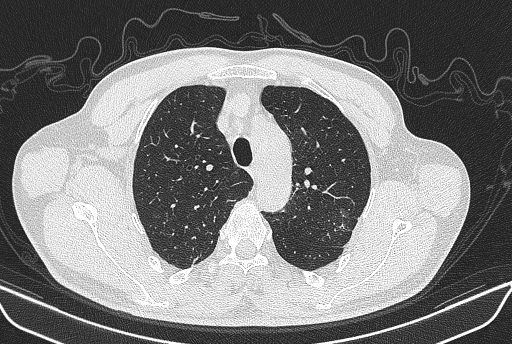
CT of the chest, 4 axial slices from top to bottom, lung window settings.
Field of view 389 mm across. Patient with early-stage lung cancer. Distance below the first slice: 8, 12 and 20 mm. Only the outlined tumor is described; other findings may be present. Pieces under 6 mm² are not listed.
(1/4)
A nodule is seen within the upper left lung, posteriorly; it measures about 1.7 x 1.5 cm here.
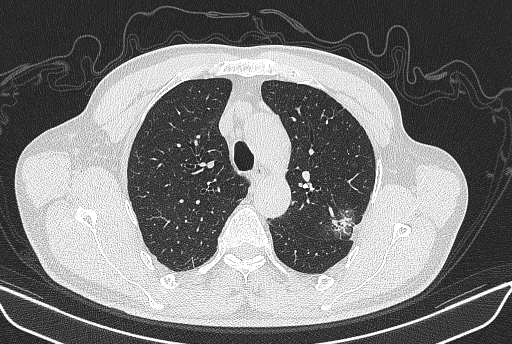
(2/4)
There is a nodule in the left lung, toward the back, measuring about 26 by 21 mm on this slice.
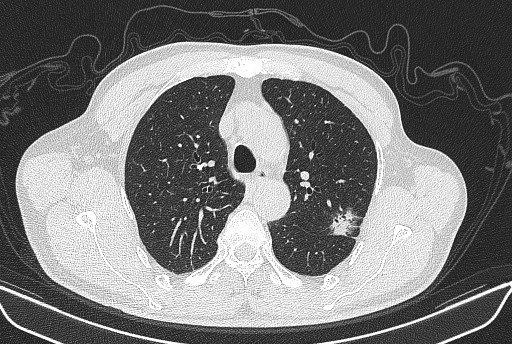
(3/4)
A nodule is seen within the left lung, with aerated lung around it, toward the back; it measures about 24 by 20 mm here.
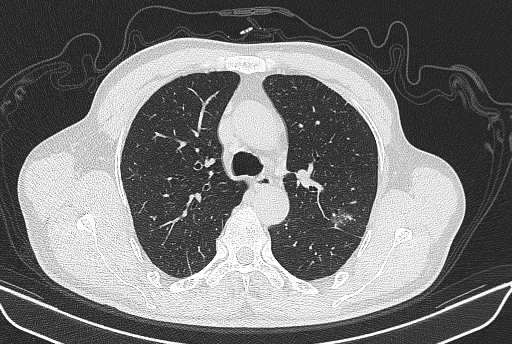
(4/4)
At this level it is about 19 by 13 mm.
IMPRESSION: Nodule measuring 26 x 21 mm on its widest slice and 24 mm from top to bottom, volume about 6.1 mL. This is the known early-stage lung cancer.